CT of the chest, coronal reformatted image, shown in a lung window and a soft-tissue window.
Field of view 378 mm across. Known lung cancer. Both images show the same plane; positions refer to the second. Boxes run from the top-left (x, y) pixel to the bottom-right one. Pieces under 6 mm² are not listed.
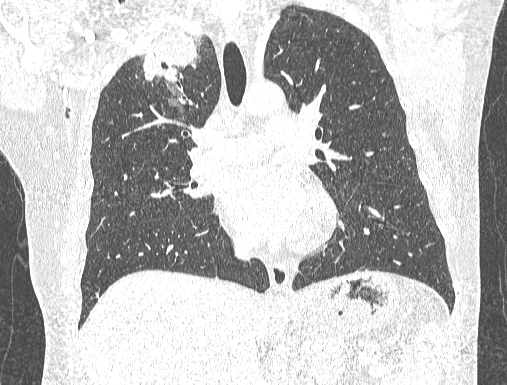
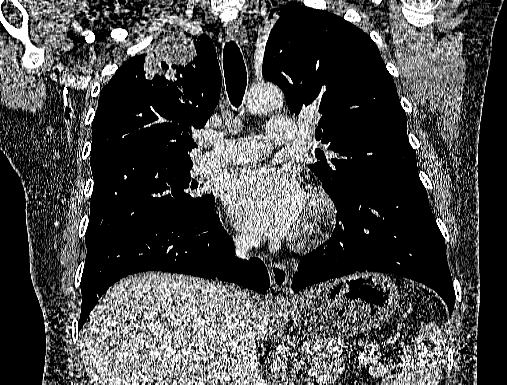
Findings: This plane shows a solid mass within the upper right lung, about 4.6 x 3.6 cm. It has a median CT number of about 35 HU. It lies within (142, 32) to (198, 81).
Conclusion: This is the known lung cancer.